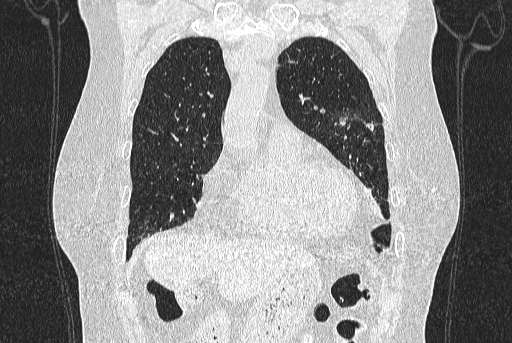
CT of the chest, coronal reformat, lung window (level -500, width 1400 HU).
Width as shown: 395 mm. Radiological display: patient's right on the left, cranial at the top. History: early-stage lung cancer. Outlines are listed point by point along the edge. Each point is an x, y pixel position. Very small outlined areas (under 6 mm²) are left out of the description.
A nodule is seen in the mid left lung, surrounded by aerated lung; it measures about 8 by 5 mm here. This plane passes near the tumor's edge. Outline: (340, 117) (343, 118) (344, 120) (344, 123) (341, 127) (339, 122).